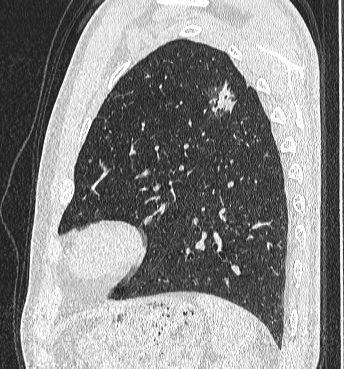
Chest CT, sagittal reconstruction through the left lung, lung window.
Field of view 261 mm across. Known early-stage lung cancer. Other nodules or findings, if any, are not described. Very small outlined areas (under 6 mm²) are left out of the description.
FINDINGS: Nodule in the left lung, surrounded by aerated lung, toward the back, about 2.7 x 2.2 cm in this plane.
IMPRESSION: This is the known early-stage lung cancer.